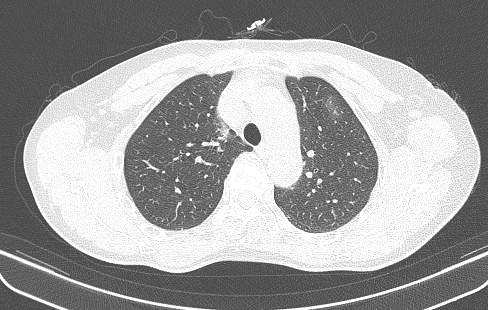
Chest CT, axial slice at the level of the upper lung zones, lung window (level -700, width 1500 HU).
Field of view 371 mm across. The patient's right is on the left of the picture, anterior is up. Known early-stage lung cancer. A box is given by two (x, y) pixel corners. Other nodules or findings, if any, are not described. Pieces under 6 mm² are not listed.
On this image: This slice shows a nodule within the upper right lung, about 17 by 13 mm. Its bounding box is (214, 123)-(231, 143).
Conclusion: In keeping with the known early-stage lung cancer.